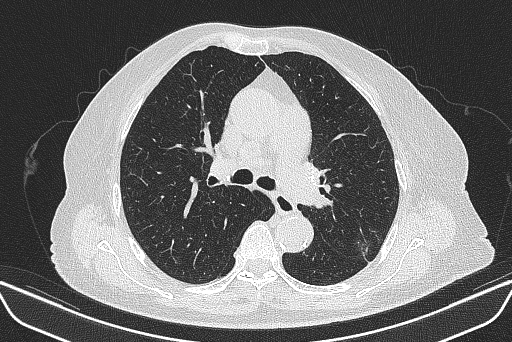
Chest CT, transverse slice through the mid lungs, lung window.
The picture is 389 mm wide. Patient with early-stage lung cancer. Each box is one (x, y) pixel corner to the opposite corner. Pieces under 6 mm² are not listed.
- Findings: Nodule within the mid left lung, with aerated lung around it, toward the back, about 17 by 10 mm in this plane.
- Position: It lies within (359, 239) to (373, 258).
- Impression: In keeping with the known early-stage lung cancer.